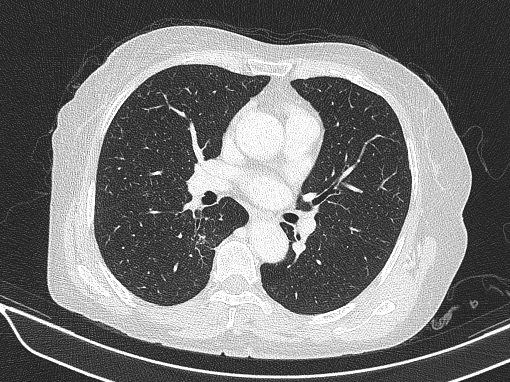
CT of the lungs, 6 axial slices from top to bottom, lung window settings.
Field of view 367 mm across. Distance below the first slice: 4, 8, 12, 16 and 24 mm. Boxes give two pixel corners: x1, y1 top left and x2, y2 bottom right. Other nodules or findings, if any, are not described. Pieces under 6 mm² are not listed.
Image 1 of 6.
This slice shows a nodule within the mid right lung, with aerated lung around it, posteriorly, about 10 by 8 mm. The tumor is larger on the slices below. Position: x1=194 y1=237 x2=204 y2=249.
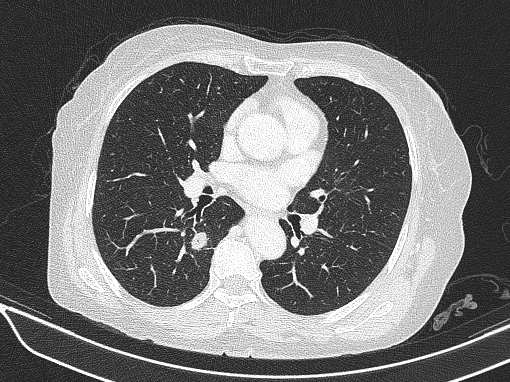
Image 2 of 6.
Nodule in the mid right lung, posteriorly, about 16 by 15 mm in this plane.
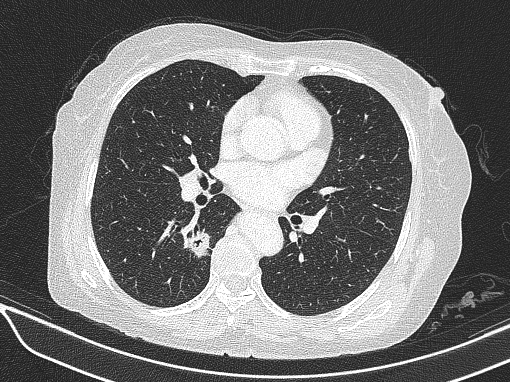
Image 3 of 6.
It measures about 2.4 x 2.2 cm on this slice.
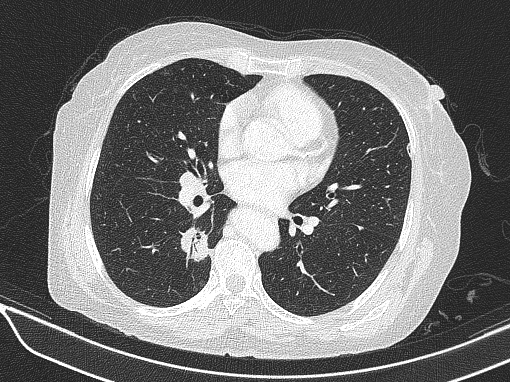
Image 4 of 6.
It measures about 27 x 24 mm on this slice.
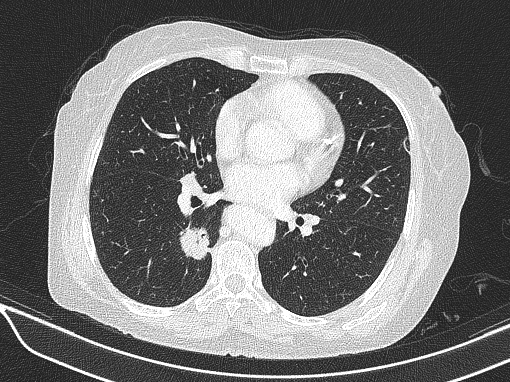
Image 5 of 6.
The solid nodule measures about 26 by 24 mm here.
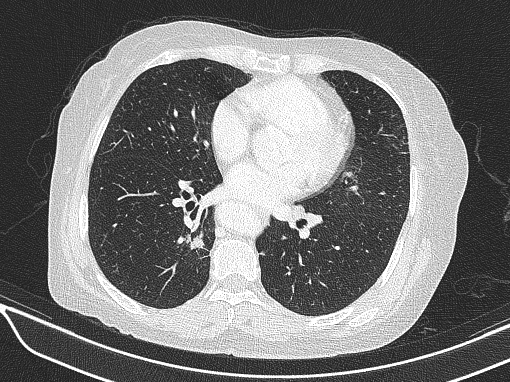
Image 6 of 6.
It measures about 27 x 22 mm on this slice.
Summary: Solid nodule measuring 2.6 x 2.4 cm on its widest slice and 29 mm from top to bottom, volume about 8 mL. Concerning for primary lung cancer.